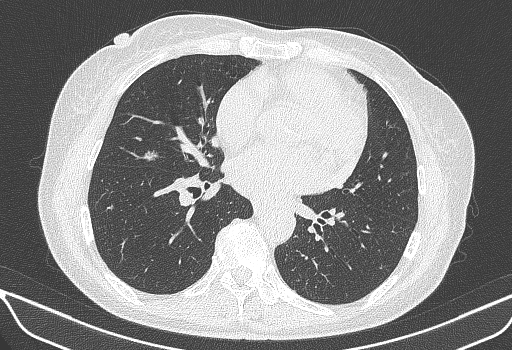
Thoracic CT, transverse slice, lung window (level -600, width 1500 HU).
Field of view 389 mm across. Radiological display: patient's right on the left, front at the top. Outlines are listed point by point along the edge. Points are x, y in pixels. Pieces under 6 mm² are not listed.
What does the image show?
A nodule is seen within the right lung, with aerated lung around it; it measures about 11 x 9 mm here. Primary lung cancer should be considered.
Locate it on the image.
Its edge follows 148,150 150,151 155,150 158,156 155,159 149,161 145,158 145,153.